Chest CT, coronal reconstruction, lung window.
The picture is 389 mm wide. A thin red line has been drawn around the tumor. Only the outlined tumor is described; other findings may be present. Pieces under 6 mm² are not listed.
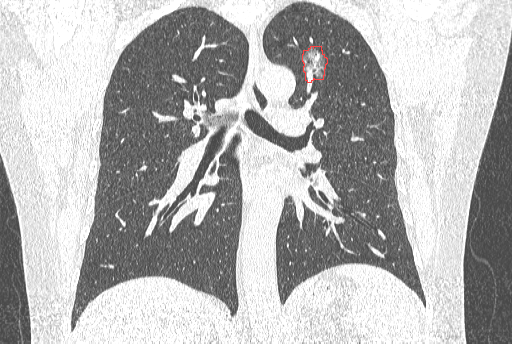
A nodule is seen in the upper left lung, surrounded by aerated lung; it measures about 2.8 x 2.0 cm here. Concerning for primary lung cancer.